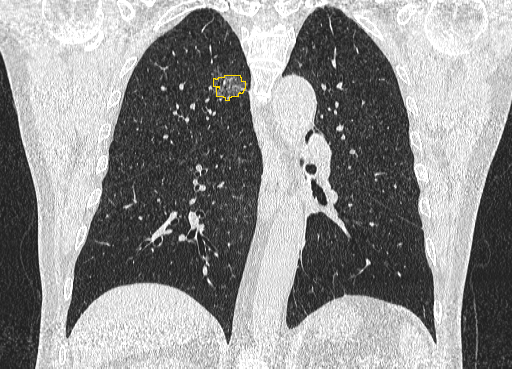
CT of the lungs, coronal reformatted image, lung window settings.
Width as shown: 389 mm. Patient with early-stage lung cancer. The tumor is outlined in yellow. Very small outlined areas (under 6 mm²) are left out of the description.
On this image: Nodule within the upper right lung, about 2.4 x 2.0 cm in this plane.
IMPRESSION: In keeping with the known early-stage lung cancer.